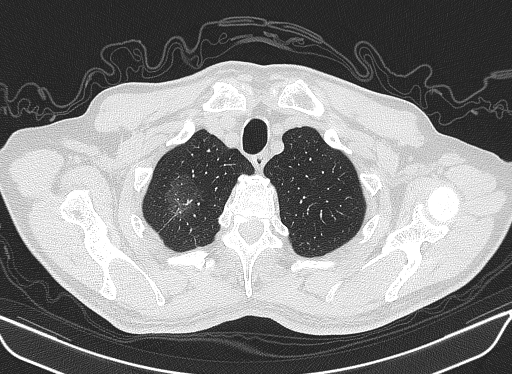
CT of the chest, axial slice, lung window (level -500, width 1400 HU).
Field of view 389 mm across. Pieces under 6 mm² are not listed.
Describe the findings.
There is a mass within the upper right lung, with aerated lung around it, measuring about 36 by 28 mm on this slice. Primary lung cancer should be considered.